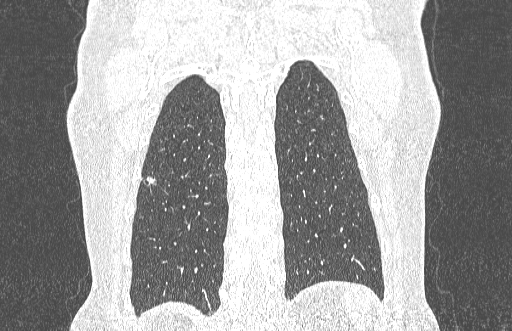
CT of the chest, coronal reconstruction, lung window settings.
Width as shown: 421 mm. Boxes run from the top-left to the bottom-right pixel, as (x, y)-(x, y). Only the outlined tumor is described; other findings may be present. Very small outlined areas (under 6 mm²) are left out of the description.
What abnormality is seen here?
There is a nodule in the right lung, surrounded by aerated lung, measuring about 11 x 10 mm on this plane. Primary lung cancer should be considered.
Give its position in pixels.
Its bounding box is (145, 176)-(156, 186).